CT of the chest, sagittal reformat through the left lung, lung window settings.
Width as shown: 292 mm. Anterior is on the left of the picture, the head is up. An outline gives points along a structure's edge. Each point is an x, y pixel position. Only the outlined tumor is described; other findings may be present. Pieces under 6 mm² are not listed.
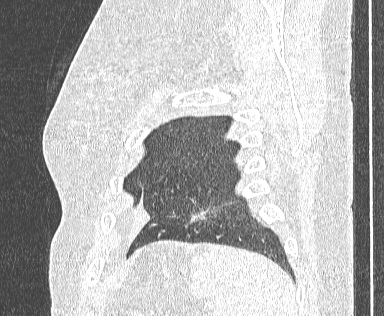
- Findings: Nodule in the lower left lung, surrounded by aerated lung, toward the front, about 14 by 8 mm in this plane. This plane passes near the tumor's edge.
- Position: Its edge follows 203,209 205,209 208,213 208,216 207,217 205,216 201,221 199,220 193,221 192,217 193,216 199,217.